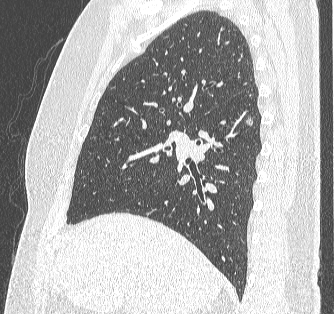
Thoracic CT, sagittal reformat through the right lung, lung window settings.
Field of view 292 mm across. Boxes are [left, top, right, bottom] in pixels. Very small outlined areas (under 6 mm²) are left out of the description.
This plane shows a nodule within the mid right lung, with aerated lung around it, posteriorly, about 9 x 9 mm. Position: [245, 117, 254, 126]. Primary lung cancer should be considered.